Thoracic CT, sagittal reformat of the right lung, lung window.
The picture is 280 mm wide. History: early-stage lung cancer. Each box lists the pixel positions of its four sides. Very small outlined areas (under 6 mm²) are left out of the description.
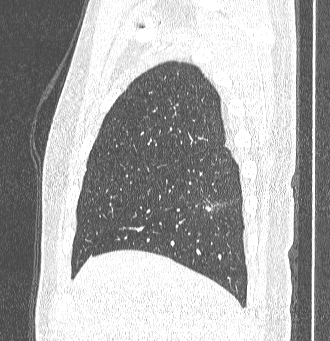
This plane shows a nodule within the lower right lung, with aerated lung around it, posteriorly, about 8 x 7 mm. This plane passes near the tumor's edge. Position: left=205, top=205, right=211, bottom=212.